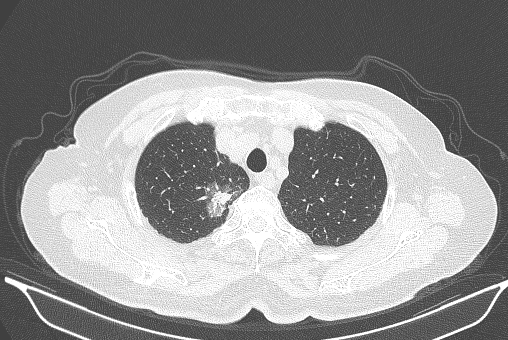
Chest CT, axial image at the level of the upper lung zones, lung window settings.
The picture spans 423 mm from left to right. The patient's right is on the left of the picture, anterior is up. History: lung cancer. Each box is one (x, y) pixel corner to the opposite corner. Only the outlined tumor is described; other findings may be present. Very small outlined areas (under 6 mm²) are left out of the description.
On this image: A mass is seen within the upper right lung; it measures about 3.2 x 2.6 cm here. Position: (203, 182) to (237, 218).
Summary: This is the known lung cancer.